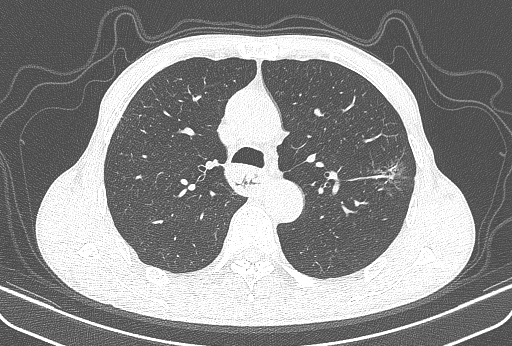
CT of the chest, axial slice, lung window (level -700, width 1500 HU).
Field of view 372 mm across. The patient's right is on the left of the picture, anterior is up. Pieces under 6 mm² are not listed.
On this image: Nodule in the left lung, surrounded by aerated lung, about 2.8 x 2.2 cm in this plane.
Impression: Suspicious for primary lung cancer.